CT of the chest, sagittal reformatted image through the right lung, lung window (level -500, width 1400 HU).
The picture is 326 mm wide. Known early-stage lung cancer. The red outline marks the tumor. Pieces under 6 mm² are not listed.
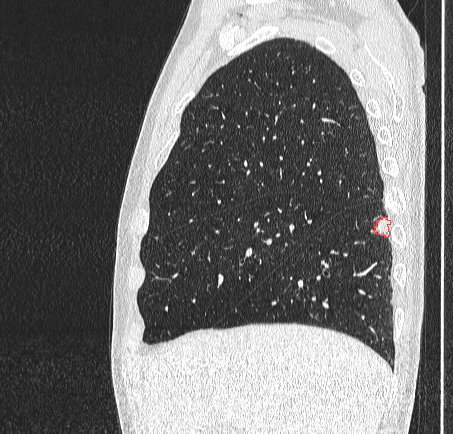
Findings: There is a nodule in the right lung, posteriorly, measuring about 14 by 12 mm on this plane. Only the margin of the tumor lies in this plane.